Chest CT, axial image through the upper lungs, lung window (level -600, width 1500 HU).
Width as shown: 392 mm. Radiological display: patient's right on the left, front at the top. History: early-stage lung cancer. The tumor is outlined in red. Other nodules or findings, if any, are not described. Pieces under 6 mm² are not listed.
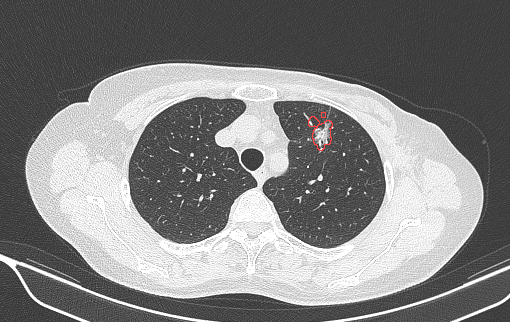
FINDINGS: The outlined tumor is cut in three separate parts on this slice. The tumor lies within the upper left lung, with aerated lung around it, anteriorly. Part 1 measures about 23 by 14 mm. Part 2 measures about 8 by 7 mm. Part 3 measures about 4 by 3 mm.
Impression: In keeping with the known early-stage lung cancer.